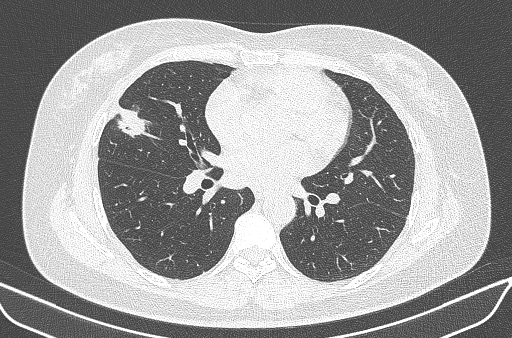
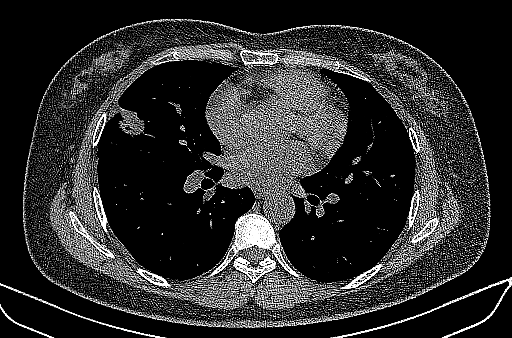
Chest CT, axial image, shown in a lung window and a soft-tissue window.
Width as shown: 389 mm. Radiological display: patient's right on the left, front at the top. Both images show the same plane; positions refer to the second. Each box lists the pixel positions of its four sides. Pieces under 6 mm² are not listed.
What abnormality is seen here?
This slice shows a solid nodule in the mid right lung, surrounded by aerated lung, anteriorly, about 2.3 x 1.9 cm. Primary lung cancer should be considered.
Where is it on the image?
Location on the image: left=119, top=109, right=144, bottom=135.